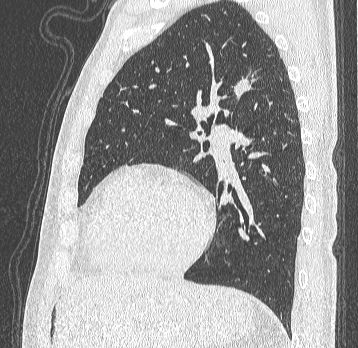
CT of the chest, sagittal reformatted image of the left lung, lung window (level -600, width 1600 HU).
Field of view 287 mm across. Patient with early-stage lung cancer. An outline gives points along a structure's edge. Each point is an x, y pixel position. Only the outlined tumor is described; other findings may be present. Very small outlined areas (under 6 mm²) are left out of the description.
This plane shows a lesion within the upper left lung, with aerated lung around it, posteriorly, about 2.9 x 1.4 cm. Outline: 254,71 257,74 255,84 251,88 244,91 243,95 240,98 239,96 234,95 232,96 232,98 230,89 235,82 238,81 239,77 243,75 247,75 249,72. This is the known early-stage lung cancer.